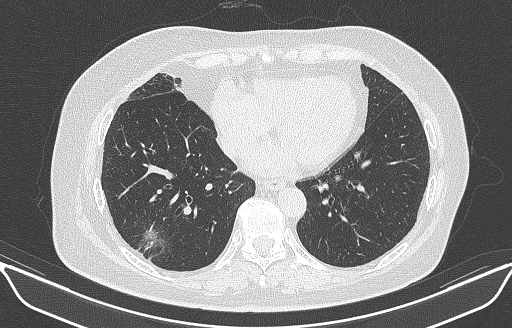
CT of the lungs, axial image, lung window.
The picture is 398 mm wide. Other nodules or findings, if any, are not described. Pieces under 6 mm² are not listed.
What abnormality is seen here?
This slice shows a nodule in the lower right lung, surrounded by aerated lung, toward the back, about 1.7 x 1.5 cm. Concerning for primary lung cancer.